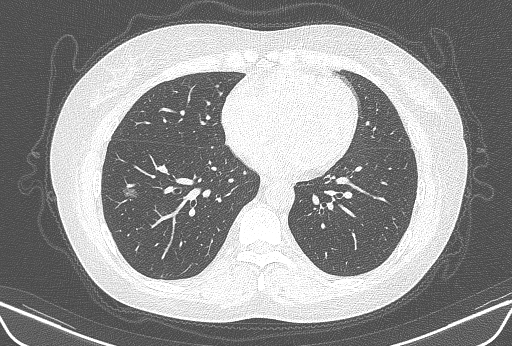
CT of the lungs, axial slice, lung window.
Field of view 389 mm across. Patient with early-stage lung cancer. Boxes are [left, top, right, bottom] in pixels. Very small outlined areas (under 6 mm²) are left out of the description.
There is a nodule in the lower right lung, surrounded by aerated lung, measuring about 13 x 11 mm on this slice. Position: [124, 188, 137, 202]. In keeping with the known early-stage lung cancer.